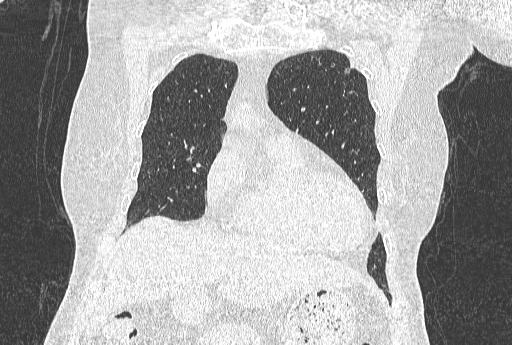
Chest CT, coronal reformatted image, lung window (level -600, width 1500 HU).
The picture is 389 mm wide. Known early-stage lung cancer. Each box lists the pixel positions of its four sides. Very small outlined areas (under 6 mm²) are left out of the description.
{"findings": "There is a nodule within the upper left lung, with aerated lung around it, measuring about 8 by 5 mm on this plane. Only the margin of the tumor lies in this plane.", "position": "left=343, top=67, right=350, bottom=75."}